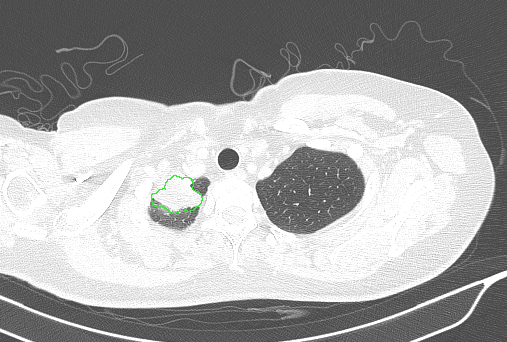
CT of the chest, transverse slice through the upper lungs, lung window (level -700, width 1500 HU).
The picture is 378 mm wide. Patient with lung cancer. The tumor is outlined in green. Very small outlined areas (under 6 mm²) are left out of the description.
FINDINGS: This slice shows a mass in the upper right lung, about 37 x 28 mm.
IMPRESSION: In keeping with the known lung cancer.